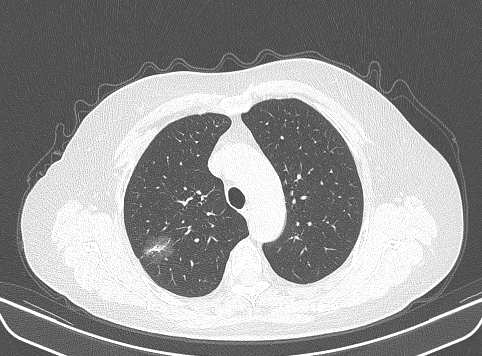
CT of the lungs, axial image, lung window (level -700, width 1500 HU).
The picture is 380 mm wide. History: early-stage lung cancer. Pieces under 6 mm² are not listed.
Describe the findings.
A nodule is seen in the upper right lung, surrounded by aerated lung, toward the back; it measures about 26 by 22 mm here. This is the known early-stage lung cancer.